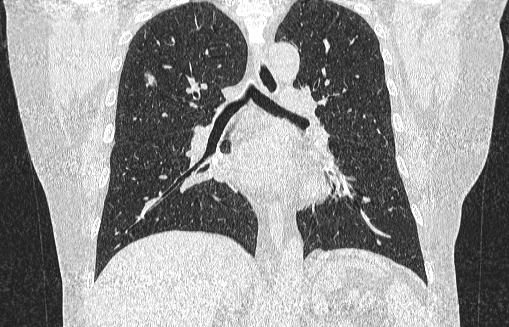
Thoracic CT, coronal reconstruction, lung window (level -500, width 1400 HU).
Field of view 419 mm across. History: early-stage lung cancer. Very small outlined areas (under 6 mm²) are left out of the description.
{"findings": "This plane shows a nodule in the upper right lung, surrounded by aerated lung, about 15 by 10 mm.", "impression": "In keeping with the known early-stage lung cancer."}